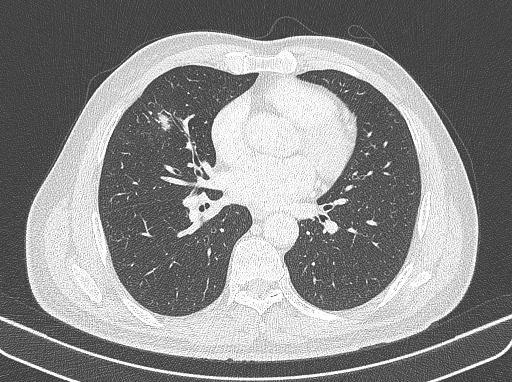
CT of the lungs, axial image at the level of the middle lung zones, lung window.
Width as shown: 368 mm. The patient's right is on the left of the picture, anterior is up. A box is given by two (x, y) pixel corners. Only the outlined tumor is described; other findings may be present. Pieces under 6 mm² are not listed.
On this image: A nodule is seen within the mid right lung, with aerated lung around it, anteriorly; it measures about 15 by 10 mm here. The tumor is larger on the slices above. It lies within (157, 113)-(172, 130).